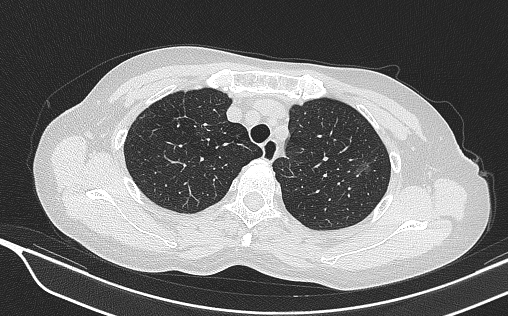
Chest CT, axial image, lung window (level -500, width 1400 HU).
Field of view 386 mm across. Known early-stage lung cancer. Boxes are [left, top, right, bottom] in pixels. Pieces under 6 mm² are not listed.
Findings: There is a nodule in the upper left lung, surrounded by aerated lung, measuring about 1.2 x 1.0 cm on this slice. This slice lies near the lower end of the tumor. Position: [355, 162, 368, 177].